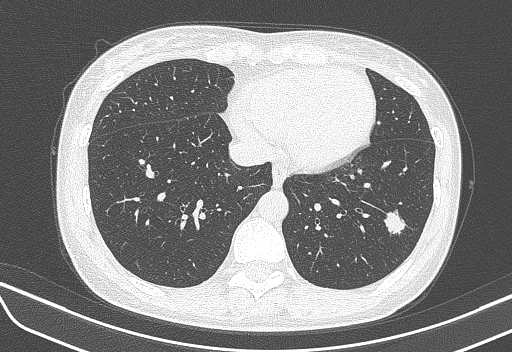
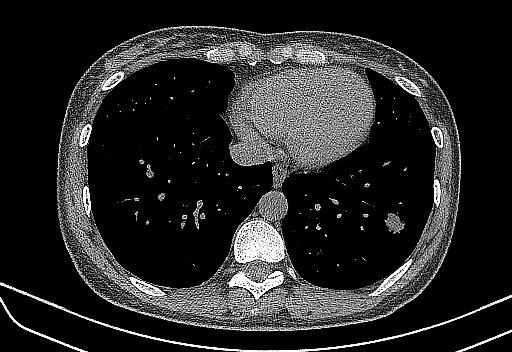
CT of the lungs, axial slice, lung window, then mediastinal window.
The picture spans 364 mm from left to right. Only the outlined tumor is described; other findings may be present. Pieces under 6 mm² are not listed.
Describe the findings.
A solid nodule is seen in the lower left lung, surrounded by aerated lung, toward the back; it measures about 20 x 15 mm here. Primary lung cancer should be considered.